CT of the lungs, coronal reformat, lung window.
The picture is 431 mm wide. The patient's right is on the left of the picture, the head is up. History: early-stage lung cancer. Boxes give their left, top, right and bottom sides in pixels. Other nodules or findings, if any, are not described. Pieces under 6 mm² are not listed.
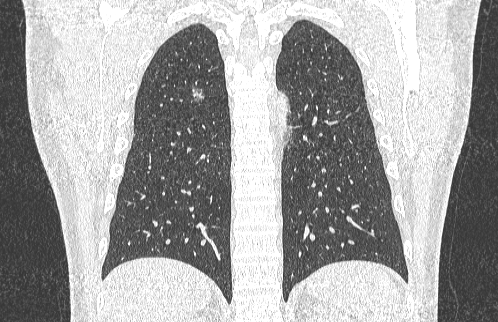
Two separate areas of tumor are outlined on this plane. The tumor lies within the right lung, with aerated lung around it. Part 1 measures about 16 x 14 mm. Part 2 measures about 4 by 2 mm. Part 1. Its bounding box is left=190, top=87, right=204, bottom=102. Part 2. It lies within left=184, top=97, right=185, bottom=100. This is the known early-stage lung cancer.